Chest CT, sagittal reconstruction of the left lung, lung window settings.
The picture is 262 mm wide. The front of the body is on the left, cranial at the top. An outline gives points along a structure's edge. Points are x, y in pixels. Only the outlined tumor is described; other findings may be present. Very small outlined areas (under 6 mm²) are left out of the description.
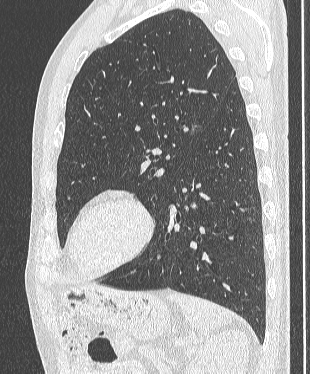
There is a nodule within the mid left lung, with aerated lung around it, measuring about 1.2 x 1.1 cm on this plane. Its edge follows (193, 122) (199, 124) (200, 131) (196, 135) (190, 134) (191, 130) (190, 124). Suspicious for primary lung cancer.